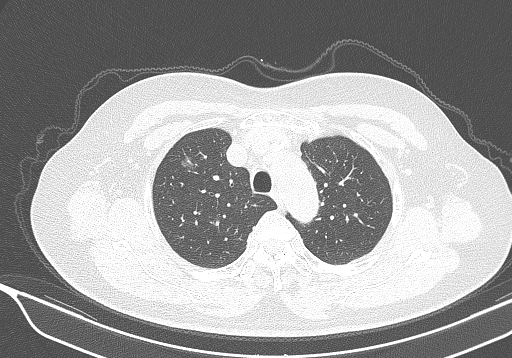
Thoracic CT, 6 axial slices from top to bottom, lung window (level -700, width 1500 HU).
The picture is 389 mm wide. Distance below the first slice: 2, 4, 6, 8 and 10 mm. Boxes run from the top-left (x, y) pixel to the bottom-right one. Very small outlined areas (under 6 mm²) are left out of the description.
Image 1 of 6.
This slice shows a nodule within the upper right lung, with aerated lung around it, anteriorly, about 1.2 x 1.0 cm. Location on the image: (182, 157) to (193, 171).
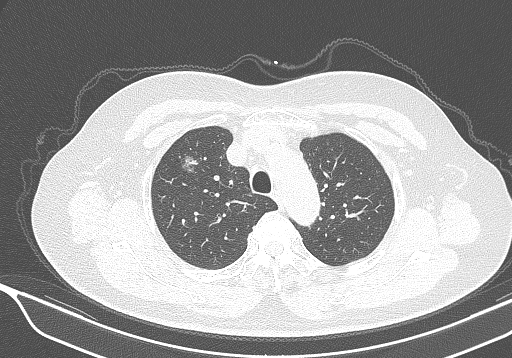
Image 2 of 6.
At this level it is about 1.5 x 1.0 cm. Location on the image: (182, 155) to (194, 174).
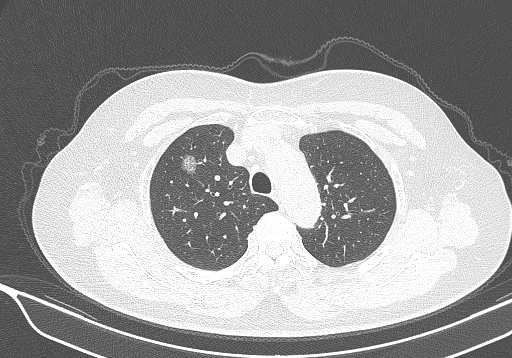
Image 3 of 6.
At this level it is about 17 x 12 mm. Its bounding box is (181, 154) to (196, 175).
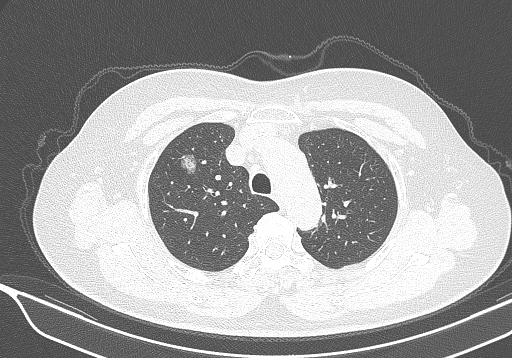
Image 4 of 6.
At this level it is about 16 by 13 mm. Location on the image: (181, 154) to (196, 174).
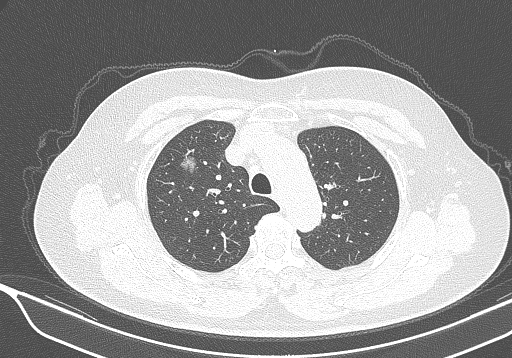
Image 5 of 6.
It measures about 14 by 12 mm on this slice. Its bounding box is (181, 155) to (195, 172).
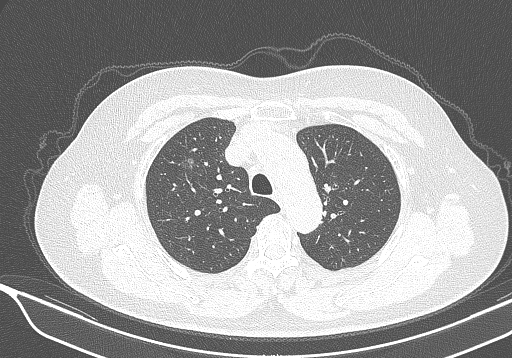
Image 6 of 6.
At this level it is about 9 by 6 mm. This slice lies near the lower end of the tumor. Its bounding box is (185, 158) to (194, 168).
Impression: The nodule measures 17 by 12 mm at its widest and spans 15 mm craniocaudally. Concerning for primary lung cancer.